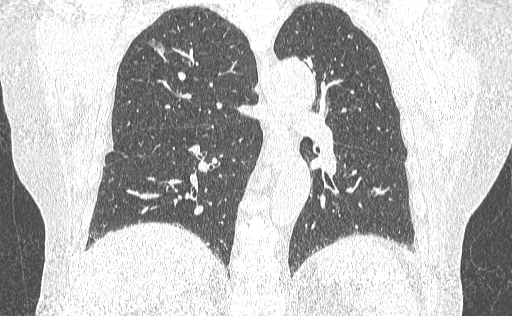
CT of the lungs, coronal reconstruction, lung window (level -700, width 1500 HU).
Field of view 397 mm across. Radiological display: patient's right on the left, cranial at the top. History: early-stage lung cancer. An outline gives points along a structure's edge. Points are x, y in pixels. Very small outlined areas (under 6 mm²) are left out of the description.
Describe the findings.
Ground-glass nodule within the upper right lung, with aerated lung around it, about 1.6 x 1.2 cm in this plane. In keeping with the known early-stage lung cancer.
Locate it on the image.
Its edge follows (152, 37) (157, 37) (159, 41) (162, 41) (164, 43) (164, 52) (162, 54) (157, 54) (155, 51) (151, 51) (150, 46) (148, 45) (148, 40) (151, 40).